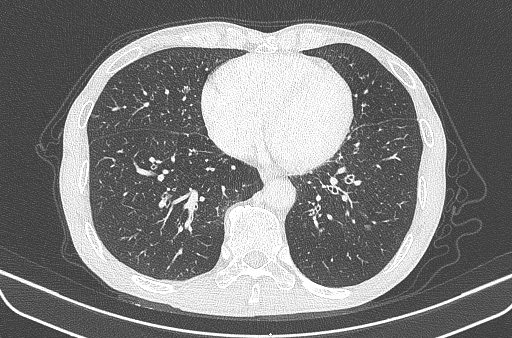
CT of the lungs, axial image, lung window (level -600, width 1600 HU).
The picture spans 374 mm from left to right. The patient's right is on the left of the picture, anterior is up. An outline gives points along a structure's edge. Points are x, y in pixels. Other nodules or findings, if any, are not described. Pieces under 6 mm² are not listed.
- Findings: This slice shows a lesion in the lower right lung, surrounded by aerated lung, toward the back, about 8 by 6 mm. The tumor is larger on the slices above.
- Position: (185, 223) (189, 223) (189, 227) (187, 228) (187, 230) (181, 230) (181, 228) (185, 227) (182, 226) (182, 224).